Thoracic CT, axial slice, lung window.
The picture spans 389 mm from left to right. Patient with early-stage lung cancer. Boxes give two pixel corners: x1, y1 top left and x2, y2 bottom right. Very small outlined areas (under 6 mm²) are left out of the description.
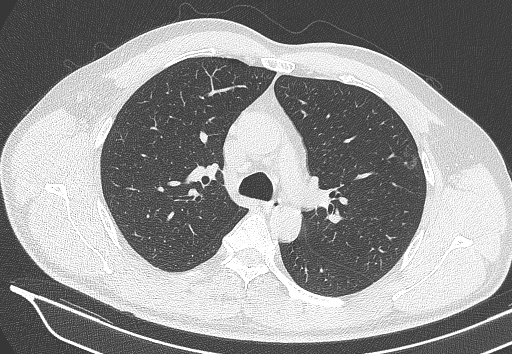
- Findings: A nodule is seen in the left lung, surrounded by aerated lung; it measures about 1.5 x 1.1 cm here.
- Position: Its bounding box is x1=401 y1=152 x2=416 y2=169.
- Impression: This is the known early-stage lung cancer.